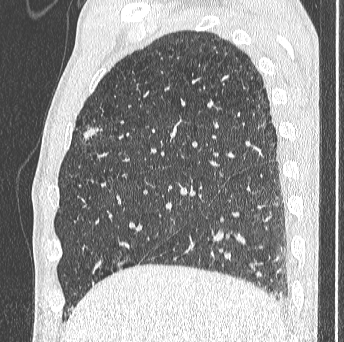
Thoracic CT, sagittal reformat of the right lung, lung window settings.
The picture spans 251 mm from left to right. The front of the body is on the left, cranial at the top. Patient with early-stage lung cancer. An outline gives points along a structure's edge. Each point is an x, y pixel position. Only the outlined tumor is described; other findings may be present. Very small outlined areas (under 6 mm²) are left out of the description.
FINDINGS: There is a nodule in the mid right lung, surrounded by aerated lung, toward the front, measuring about 14 x 7 mm on this plane. This plane passes near the tumor's edge. Its outline runs through (87, 129) (100, 129) (100, 132) (96, 133) (93, 136) (83, 137) (84, 131).